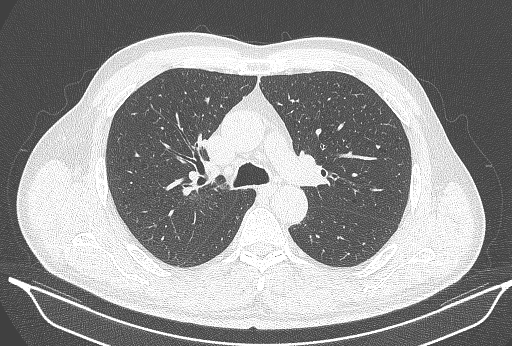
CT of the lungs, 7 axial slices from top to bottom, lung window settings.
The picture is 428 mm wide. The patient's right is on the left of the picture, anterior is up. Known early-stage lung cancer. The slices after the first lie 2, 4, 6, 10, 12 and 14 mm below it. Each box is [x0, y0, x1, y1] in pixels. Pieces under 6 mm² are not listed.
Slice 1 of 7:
The outlined tumor is cut in two separate parts on this slice. The tumor lies within the right lung, with aerated lung around it. Part 1 measures about 9 by 8 mm. Part 2 measures about 5 x 4 mm. This slice lies near the upper end of the tumor. Part 1. Position: [189, 194, 199, 203]. Part 2. It lies within [185, 191, 190, 194].
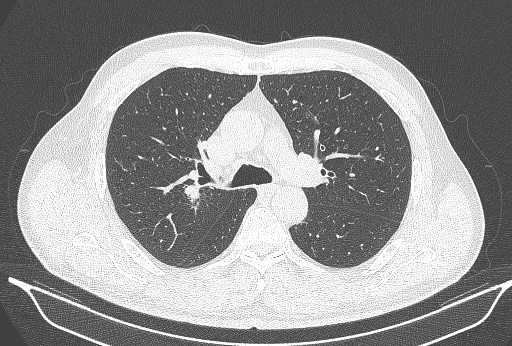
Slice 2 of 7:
A solid nodule is seen within the right lung, with aerated lung around it; it measures about 18 x 18 mm here.
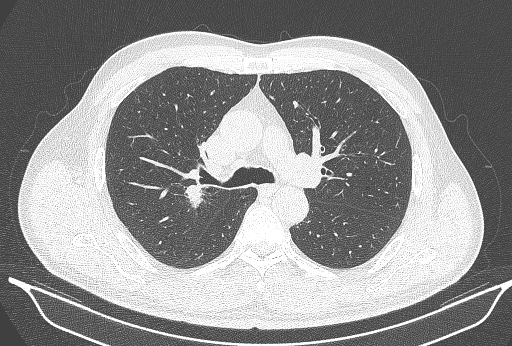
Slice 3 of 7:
Solid nodule in the mid right lung, surrounded by aerated lung, about 2.1 x 2.0 cm in this plane.
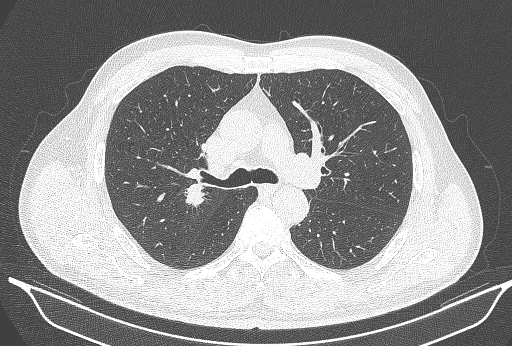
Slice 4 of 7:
It measures about 21 x 20 mm on this slice.
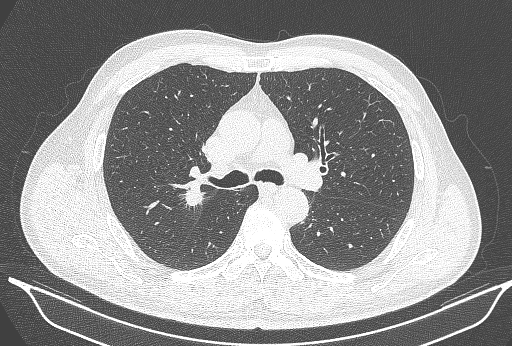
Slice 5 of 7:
A solid nodule is seen in the mid right lung; it measures about 18 by 17 mm here.
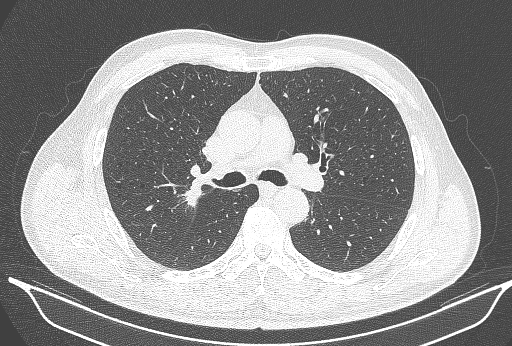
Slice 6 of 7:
This slice shows a solid nodule in the mid right lung, surrounded by aerated lung, about 17 by 15 mm.
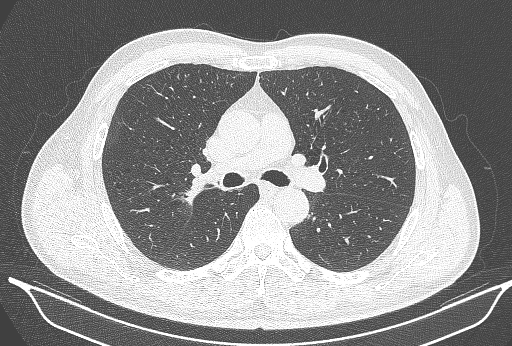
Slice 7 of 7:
It measures about 16 by 15 mm on this slice.
IMPRESSION: Solid nodule measuring 2.1 x 2.0 cm on its widest slice and 20 mm from top to bottom, volume about 3.5 mL. This is the known early-stage lung cancer.